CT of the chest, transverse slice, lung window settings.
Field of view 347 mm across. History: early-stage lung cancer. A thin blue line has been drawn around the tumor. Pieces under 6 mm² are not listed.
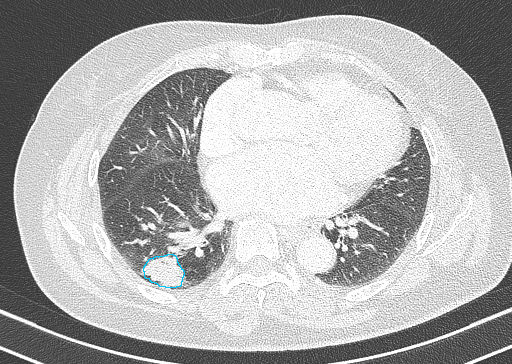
A solid lesion is seen in the right lung, toward the back; it measures about 27 by 22 mm here. In keeping with the known early-stage lung cancer.